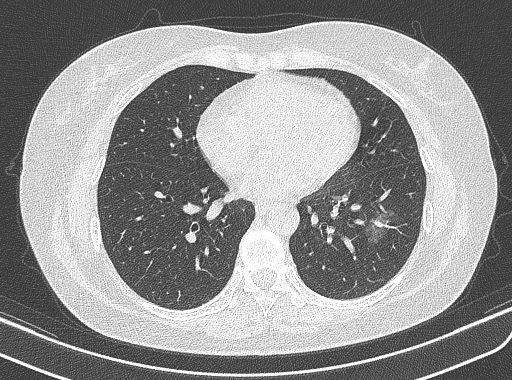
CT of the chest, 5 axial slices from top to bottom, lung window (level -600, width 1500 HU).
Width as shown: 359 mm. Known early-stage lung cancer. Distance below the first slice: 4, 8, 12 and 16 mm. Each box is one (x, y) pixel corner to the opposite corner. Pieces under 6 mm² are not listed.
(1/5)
Two separate areas of tumor are outlined on this slice. The tumor lies in the left lung, surrounded by aerated lung. Part 1 measures about 26 x 17 mm. Part 2 measures about 5 x 4 mm. Part 1. Position: (368, 214) to (397, 240). Part 2. Its bounding box is (399, 215) to (403, 220).
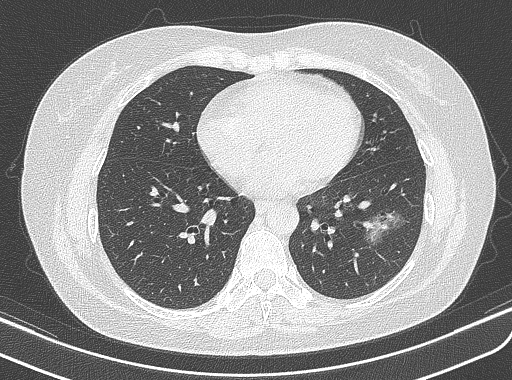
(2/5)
This slice shows a mass in the lower left lung, surrounded by aerated lung, about 33 by 21 mm. Position: (364, 212) to (405, 244).
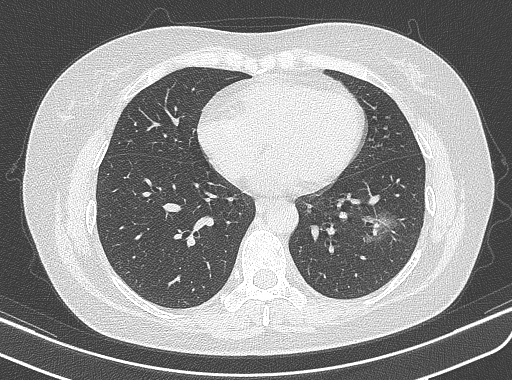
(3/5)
At this level it is about 28 x 19 mm. Location on the image: (365, 211) to (398, 242).
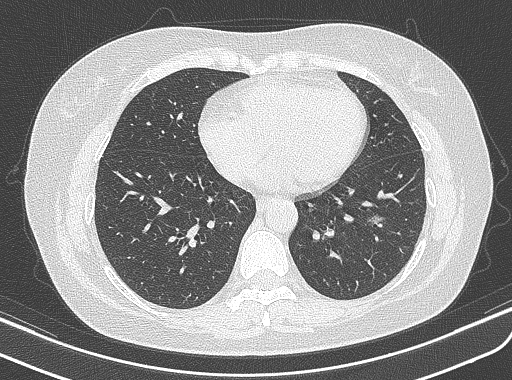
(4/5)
The lesion measures about 1.6 x 1.5 cm here. Position: (368, 214) to (388, 232).
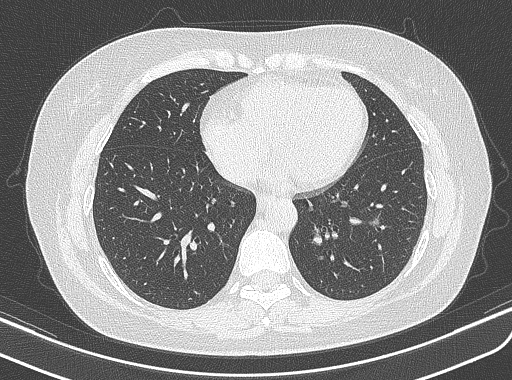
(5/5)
The lesion measures about 10 x 8 mm here. The tumor is larger on the slices above. Position: (368, 216) to (380, 226).
Conclusion: Mass measuring 3.3 x 2.1 cm on its widest slice and 24 mm from top to bottom, volume about 4.7 mL. In keeping with the known early-stage lung cancer.